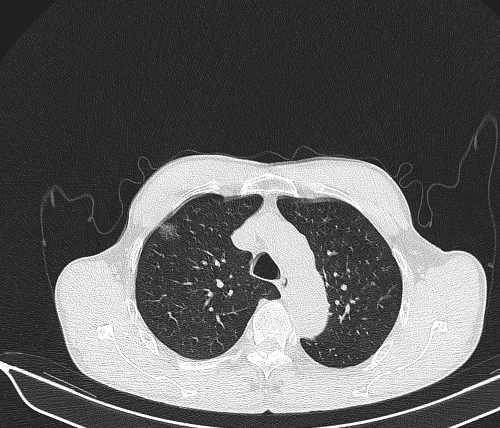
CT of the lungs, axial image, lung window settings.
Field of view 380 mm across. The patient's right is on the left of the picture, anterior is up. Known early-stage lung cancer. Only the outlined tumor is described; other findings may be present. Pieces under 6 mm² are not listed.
FINDINGS: This slice shows a ground-glass nodule in the upper right lung, surrounded by aerated lung, toward the front, about 1.6 x 1.4 cm.
IMPRESSION: In keeping with the known early-stage lung cancer.